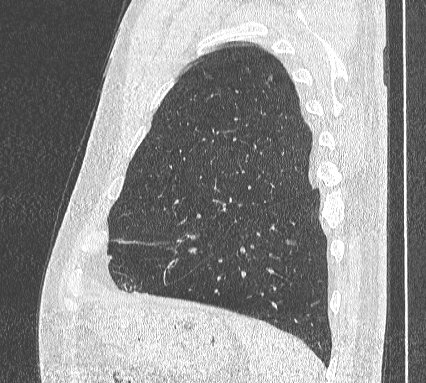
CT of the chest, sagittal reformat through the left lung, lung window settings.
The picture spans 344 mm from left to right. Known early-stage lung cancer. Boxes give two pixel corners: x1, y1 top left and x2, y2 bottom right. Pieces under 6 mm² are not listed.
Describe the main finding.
A nodule is seen in the upper left lung, surrounded by aerated lung; it measures about 11 x 7 mm here. In keeping with the known early-stage lung cancer.
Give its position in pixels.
It lies within x1=266 y1=74 x2=273 y2=86.